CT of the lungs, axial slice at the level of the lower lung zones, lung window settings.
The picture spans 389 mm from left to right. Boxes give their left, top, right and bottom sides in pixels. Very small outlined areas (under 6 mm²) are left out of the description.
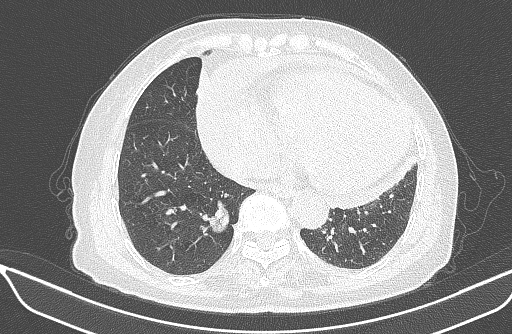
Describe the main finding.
Solid nodule in the lower right lung, toward the back, about 20 x 17 mm in this plane. Primary lung cancer should be considered.
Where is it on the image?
Position: left=207, top=207, right=229, bottom=232.